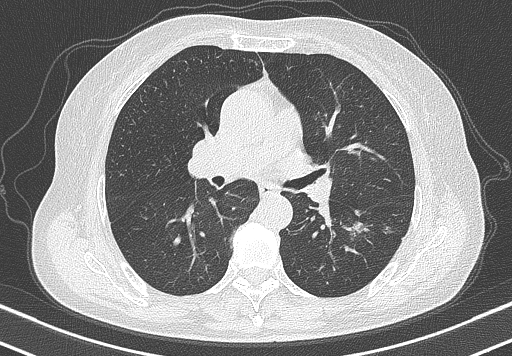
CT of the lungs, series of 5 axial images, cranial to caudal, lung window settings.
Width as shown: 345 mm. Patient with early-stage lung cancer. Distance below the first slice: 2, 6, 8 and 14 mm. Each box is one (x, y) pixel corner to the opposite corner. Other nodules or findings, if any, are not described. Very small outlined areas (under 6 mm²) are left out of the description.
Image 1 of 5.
Nodule in the mid left lung, surrounded by aerated lung, posteriorly, about 1.2 x 1.2 cm in this plane. Location on the image: (347, 221) to (361, 236).
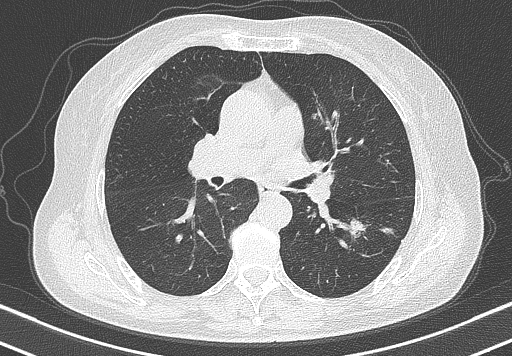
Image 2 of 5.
At this level it is about 1.6 x 1.4 cm. Location on the image: (347, 216) to (366, 237).
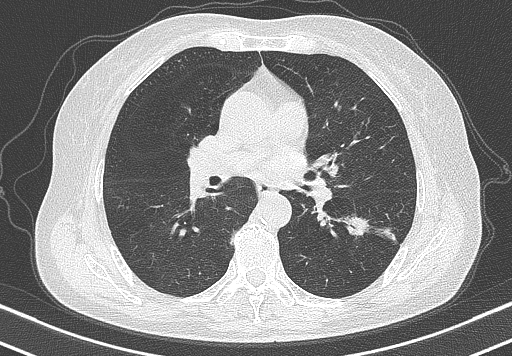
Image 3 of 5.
It measures about 19 by 16 mm on this slice. Its bounding box is (343, 216) to (369, 238).
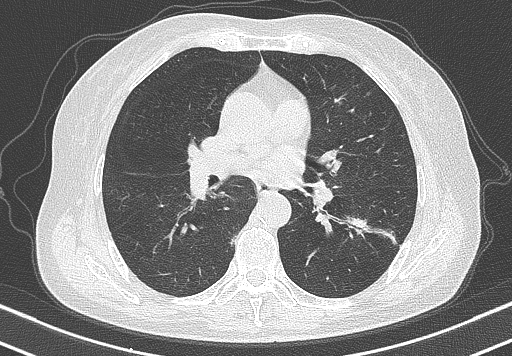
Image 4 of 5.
It measures about 18 by 17 mm on this slice. It lies within (346, 216) to (368, 237).
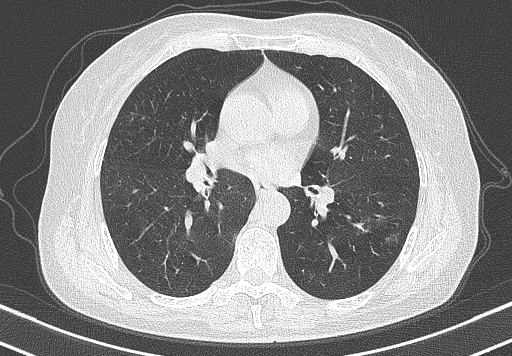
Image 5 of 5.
It measures about 13 x 11 mm on this slice. This slice lies near the lower end of the tumor. Location on the image: (355, 220) to (371, 232).
IMPRESSION: The solid nodule measures 19 by 16 mm at its widest and spans 19 mm craniocaudally. In keeping with the known early-stage lung cancer.